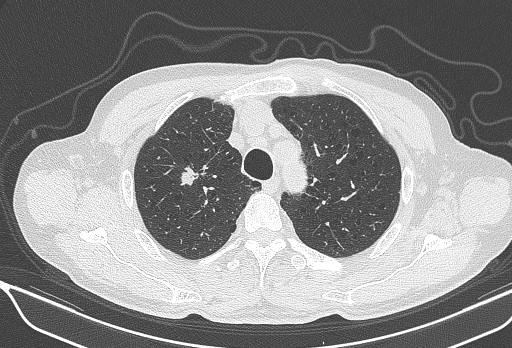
CT of the lungs, axial slice at the level of the upper lung zones, lung window.
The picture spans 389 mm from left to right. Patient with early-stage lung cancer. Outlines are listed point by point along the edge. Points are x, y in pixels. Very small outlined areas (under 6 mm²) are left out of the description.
On this image: A solid nodule is seen in the upper right lung, surrounded by aerated lung; it measures about 18 by 13 mm here. Outline: 187,167 190,167 194,173 196,171 201,171 203,175 201,177 198,177 191,183 183,183 181,177 183,174 182,171.
IMPRESSION: This is the known early-stage lung cancer.